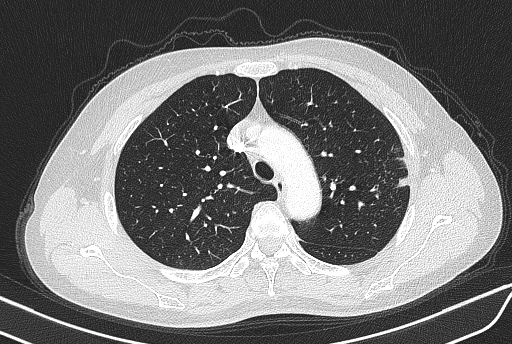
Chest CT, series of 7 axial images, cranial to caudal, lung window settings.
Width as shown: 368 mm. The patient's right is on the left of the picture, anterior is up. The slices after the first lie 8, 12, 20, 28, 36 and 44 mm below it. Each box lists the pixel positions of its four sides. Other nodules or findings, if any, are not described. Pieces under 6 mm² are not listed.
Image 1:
A lesion is seen in the upper left lung; it measures about 12 by 9 mm here. This slice lies near the upper end of the tumor. It lies within left=399, top=173, right=409, bottom=187.
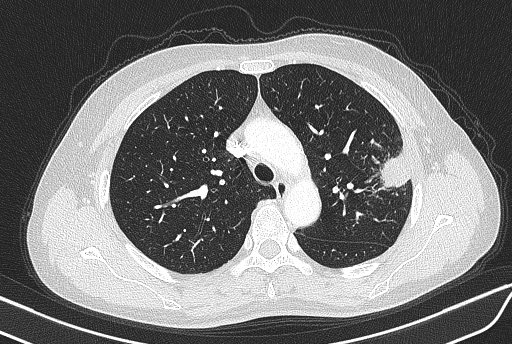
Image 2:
The lesion measures about 27 by 21 mm here. The tumor is larger on the slices below. Its bounding box is left=384, top=155, right=410, bottom=189.
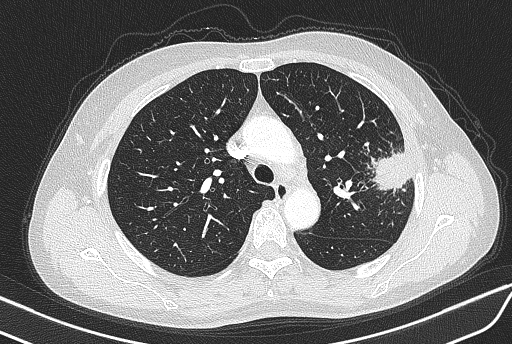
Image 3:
The solid mass measures about 3.3 x 3.1 cm here. Its bounding box is left=369, top=151, right=412, bottom=191.
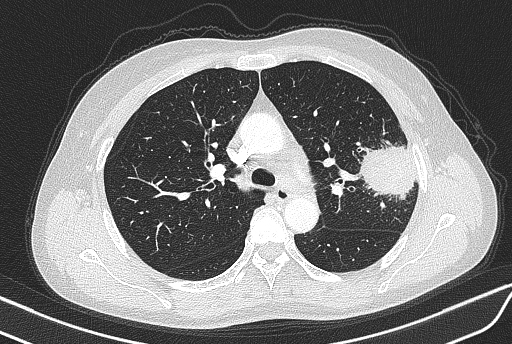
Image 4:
This slice shows a solid mass in the left lung, about 4.3 x 4.1 cm. It lies within left=362, top=145, right=415, bottom=196.
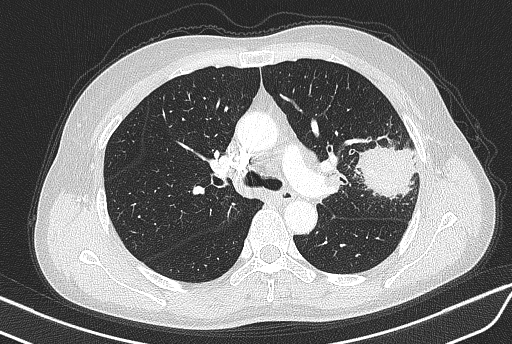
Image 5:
This slice shows a solid mass in the left lung, about 4.4 x 4.1 cm. Position: left=357, top=145, right=416, bottom=197.
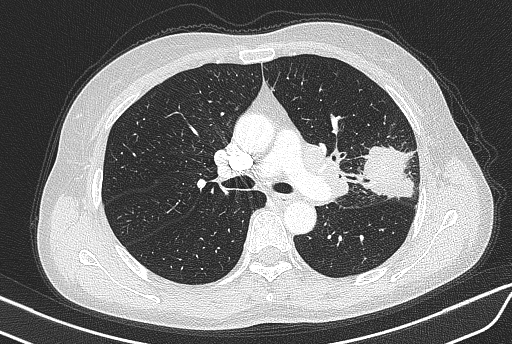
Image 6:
Solid mass within the left lung, with aerated lung around it, about 46 x 40 mm in this plane. Its bounding box is left=363, top=145, right=413, bottom=198.
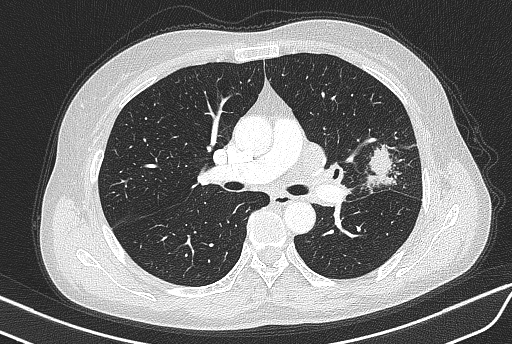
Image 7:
A mass is seen in the mid left lung, surrounded by aerated lung; it measures about 3.4 x 2.1 cm here. Its bounding box is left=364, top=146, right=396, bottom=190.
IMPRESSION: The solid mass measures 44 x 41 mm at its widest and spans 51 mm craniocaudally. Primary lung cancer should be considered.